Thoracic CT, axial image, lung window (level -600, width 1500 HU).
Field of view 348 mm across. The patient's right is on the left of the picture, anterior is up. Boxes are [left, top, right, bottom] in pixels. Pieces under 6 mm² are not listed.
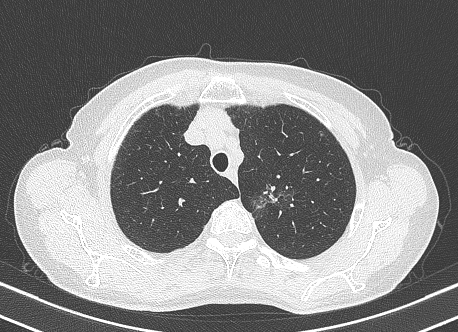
Findings: A mass is seen within the upper left lung; it measures about 40 by 30 mm here. It lies within [252, 184, 301, 217].
Impression: Suspicious for primary lung cancer.